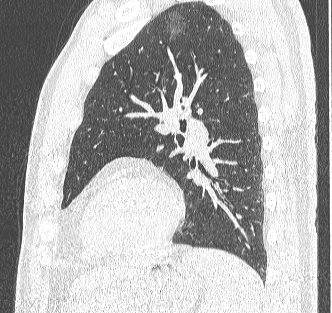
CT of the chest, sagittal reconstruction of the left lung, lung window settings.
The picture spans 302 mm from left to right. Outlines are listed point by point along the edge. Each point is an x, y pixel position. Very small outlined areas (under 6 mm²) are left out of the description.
A nodule is seen in the upper left lung, surrounded by aerated lung; it measures about 3.0 x 1.9 cm here. Its edge follows 173,10 179,11 179,14 183,16 184,25 182,27 184,28 184,36 179,37 175,41 173,40 169,41 167,39 168,35 167,23 169,21 169,16 171,14 171,11. Primary lung cancer should be considered.